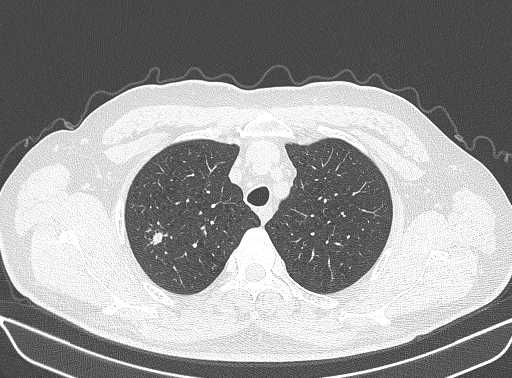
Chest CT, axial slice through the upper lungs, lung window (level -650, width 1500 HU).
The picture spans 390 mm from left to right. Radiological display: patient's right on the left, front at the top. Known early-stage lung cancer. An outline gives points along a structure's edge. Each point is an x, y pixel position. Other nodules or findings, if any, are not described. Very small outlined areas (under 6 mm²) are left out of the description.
Findings: The outlined tumor is cut in two separate parts on this slice. The tumor lies within the upper right lung, with aerated lung around it. Part 1 measures about 17 x 16 mm. Part 2 measures about 4 by 3 mm. Part 1. Outline: (155, 226) (161, 226) (162, 227) (161, 231) (165, 235) (165, 238) (160, 241) (156, 247) (149, 241) (150, 239) (146, 236) (148, 229). Part 2. Outline: (167, 234) (170, 234) (170, 236) (167, 236).
Impression: This is the known early-stage lung cancer.